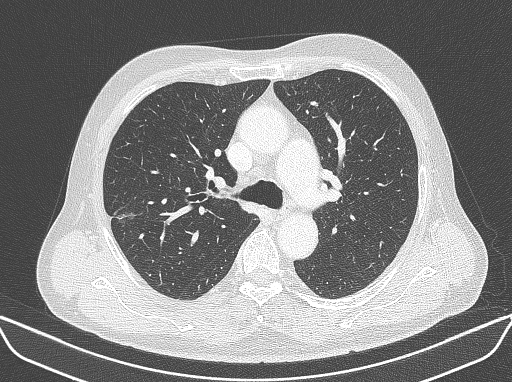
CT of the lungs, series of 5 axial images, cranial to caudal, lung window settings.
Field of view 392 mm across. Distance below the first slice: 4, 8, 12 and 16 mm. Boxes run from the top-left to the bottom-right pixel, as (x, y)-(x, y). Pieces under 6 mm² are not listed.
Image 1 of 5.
Nodule in the right lung, surrounded by aerated lung, about 13 x 8 mm in this plane. The tumor is larger on the slices below. It lies within (119, 212)-(134, 222).
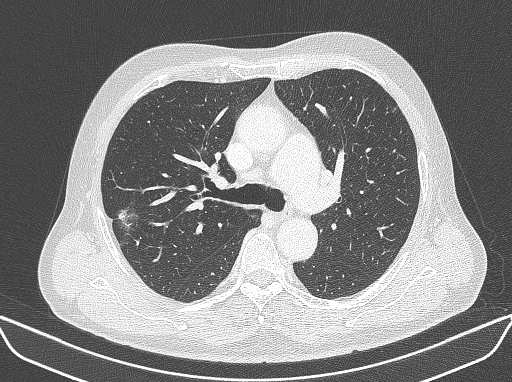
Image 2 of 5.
At this level it is about 1.5 x 1.3 cm. Location on the image: (117, 210)-(135, 227).
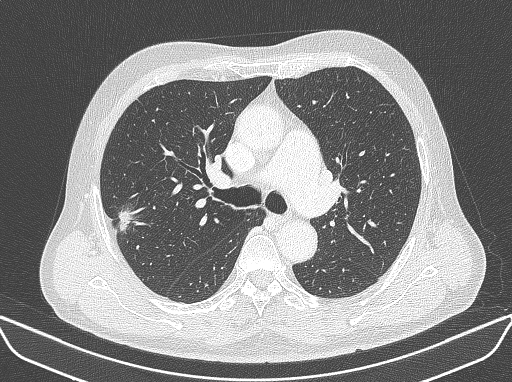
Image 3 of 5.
It measures about 2.2 x 1.7 cm on this slice.
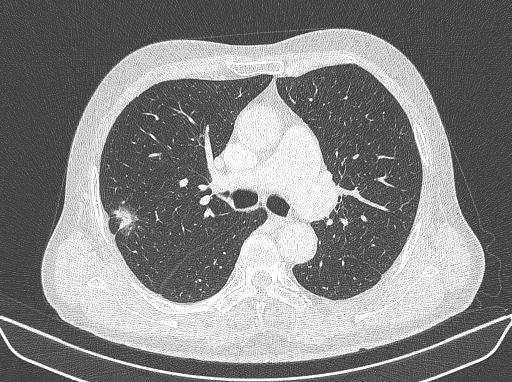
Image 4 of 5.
A nodule is seen within the mid right lung, with aerated lung around it; it measures about 2.3 x 2.1 cm here.
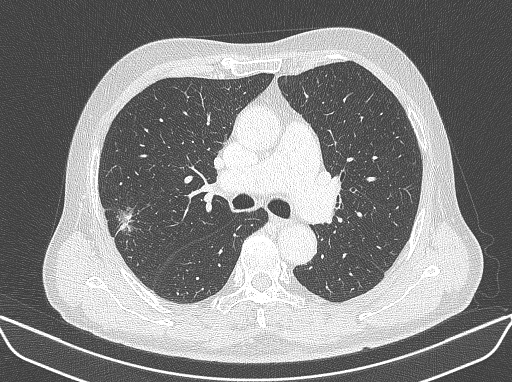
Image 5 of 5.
At this level it is about 23 x 18 mm.
IMPRESSION: The nodule measures 2.3 x 2.1 cm at its widest and spans 23 mm craniocaudally. Concerning for primary lung cancer.